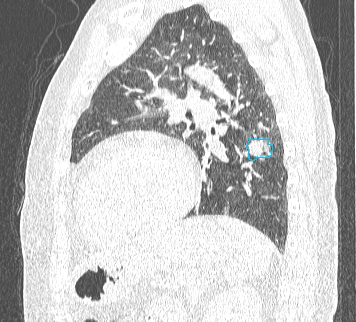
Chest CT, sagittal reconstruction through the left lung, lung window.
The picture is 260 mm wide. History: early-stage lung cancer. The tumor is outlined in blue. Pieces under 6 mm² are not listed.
There is a solid nodule within the left lung, with aerated lung around it, posteriorly, measuring about 19 by 18 mm on this plane. In keeping with the known early-stage lung cancer.